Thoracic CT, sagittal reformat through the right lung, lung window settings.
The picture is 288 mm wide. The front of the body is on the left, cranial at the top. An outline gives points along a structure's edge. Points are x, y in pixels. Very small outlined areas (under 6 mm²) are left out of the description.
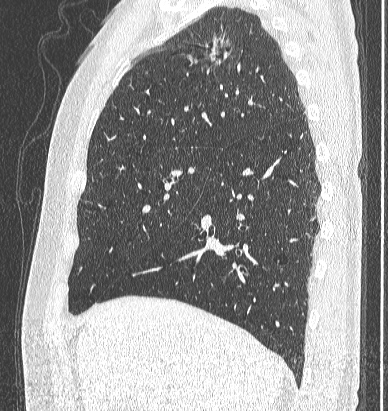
On this image: A lesion is seen in the upper right lung, surrounded by aerated lung; it measures about 30 x 23 mm here. Its outline runs through 224,31 225,31 225,34 230,38 229,46 232,50 232,56 228,60 221,60 220,50 218,65 213,68 212,66 209,65 208,59 203,56 203,51 206,48 206,40 213,37 212,32 219,32 220,34 222,34.
Impression: Concerning for primary lung cancer.